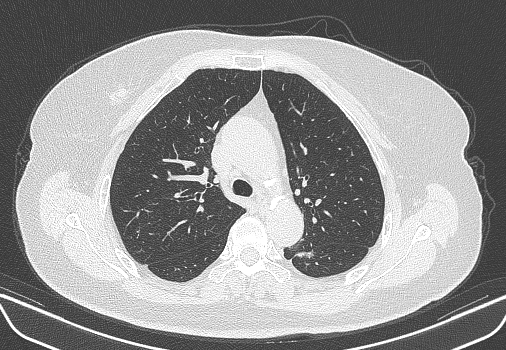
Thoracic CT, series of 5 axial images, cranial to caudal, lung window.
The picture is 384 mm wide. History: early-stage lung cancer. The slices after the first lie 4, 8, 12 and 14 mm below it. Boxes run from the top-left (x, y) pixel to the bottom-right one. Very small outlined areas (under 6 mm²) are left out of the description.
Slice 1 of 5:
There is a nodule in the left lung, surrounded by aerated lung, toward the back, measuring about 12 by 6 mm on this slice. This slice lies near the upper end of the tumor. Position: (298, 251) to (313, 257).
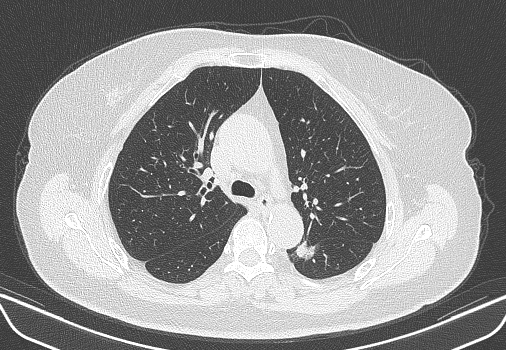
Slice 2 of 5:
There is a solid nodule in the left lung, toward the back, measuring about 1.8 x 1.5 cm on this slice.
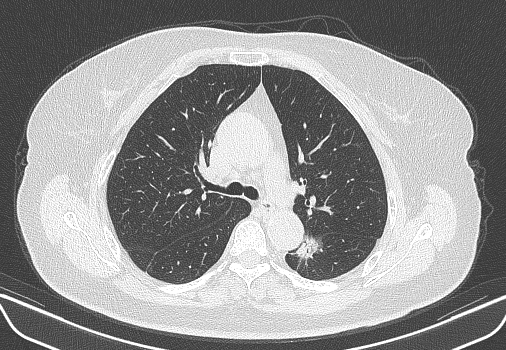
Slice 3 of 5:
At this level it is about 22 x 18 mm.
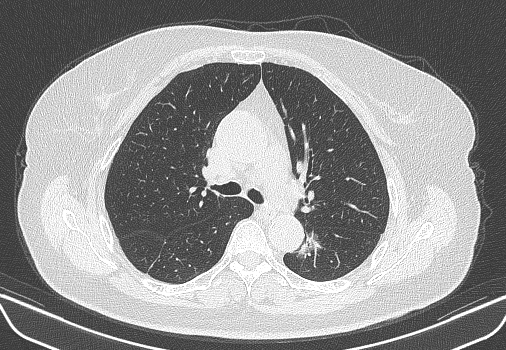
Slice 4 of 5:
There is a solid nodule in the left lung, toward the back, measuring about 2.2 x 1.5 cm on this slice.
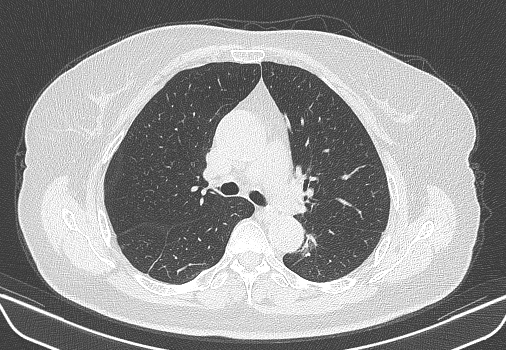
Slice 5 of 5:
The nodule measures about 20 by 13 mm here.
Summary: The solid nodule measures 2.2 x 1.8 cm at its widest and spans 20 mm craniocaudally. This is the known early-stage lung cancer.